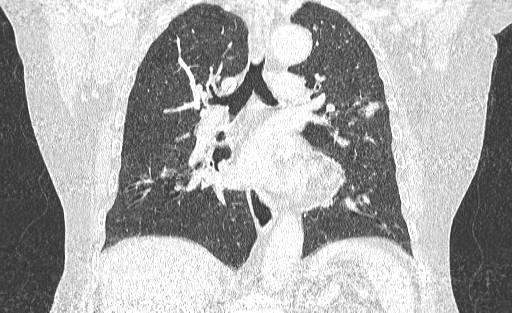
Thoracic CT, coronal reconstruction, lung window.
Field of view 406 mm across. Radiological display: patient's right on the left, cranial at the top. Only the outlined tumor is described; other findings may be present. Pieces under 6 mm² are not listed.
FINDINGS: There is a nodule within the mid left lung, with aerated lung around it, measuring about 20 by 14 mm on this plane.
Conclusion: Primary lung cancer should be considered.